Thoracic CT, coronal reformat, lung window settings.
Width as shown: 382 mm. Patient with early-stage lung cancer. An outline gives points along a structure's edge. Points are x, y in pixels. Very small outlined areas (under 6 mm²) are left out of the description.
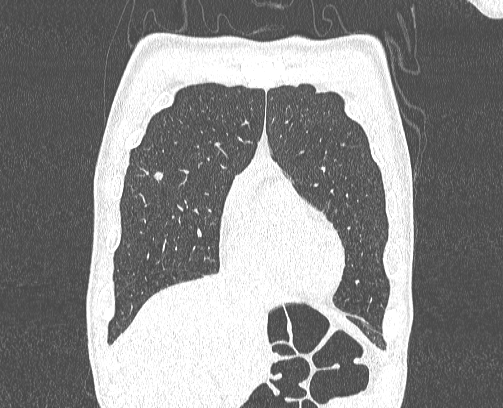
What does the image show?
A nodule is seen in the mid right lung, surrounded by aerated lung; it measures about 2.1 x 1.3 cm here. This is the known early-stage lung cancer.
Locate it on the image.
Outline: 141,167 147,167 149,170 156,171 161,170 165,174 165,179 162,179 161,182 154,182 152,179 144,179 143,174 141,173.